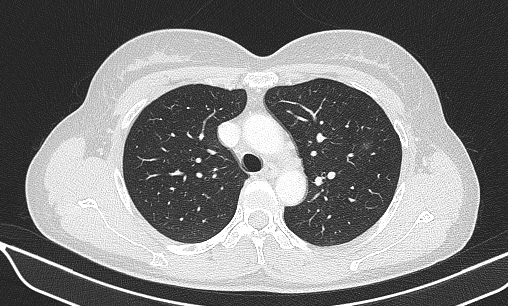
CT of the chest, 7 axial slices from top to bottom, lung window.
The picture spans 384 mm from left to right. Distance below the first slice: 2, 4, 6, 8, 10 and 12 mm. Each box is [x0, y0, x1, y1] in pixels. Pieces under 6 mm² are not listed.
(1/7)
This slice shows a nodule within the left lung, with aerated lung around it, about 10 x 7 mm. This slice lies near the upper end of the tumor. It lies within [360, 140, 372, 148].
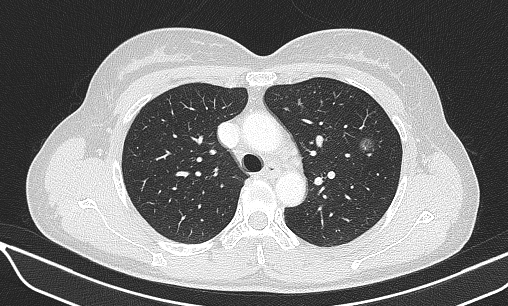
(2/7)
It measures about 14 by 13 mm on this slice. Position: [358, 135, 374, 152].
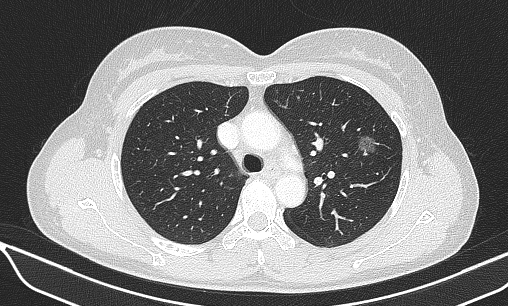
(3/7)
At this level it is about 1.6 x 1.5 cm.
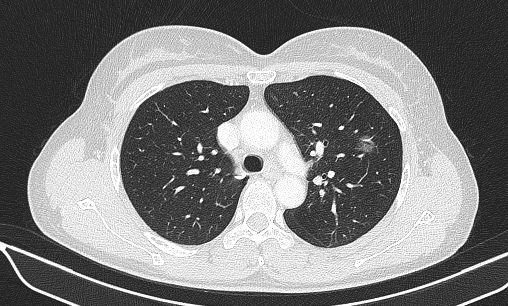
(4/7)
At this level it is about 16 by 14 mm.
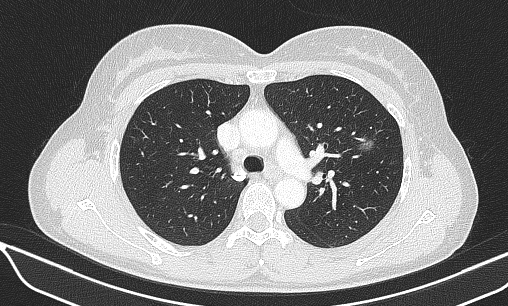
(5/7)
At this level it is about 14 by 13 mm. Its bounding box is [356, 137, 373, 152].
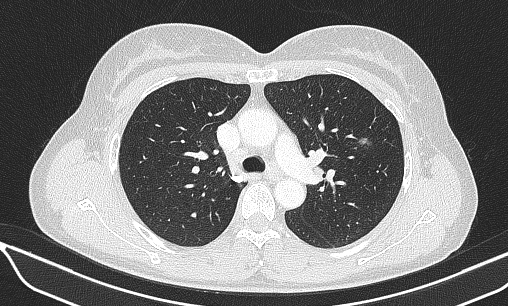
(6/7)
At this level it is about 12 x 10 mm. Location on the image: [358, 137, 372, 150].
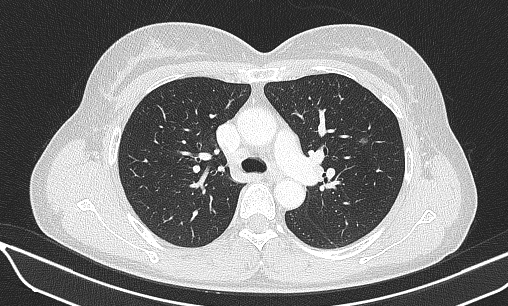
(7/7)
The nodule measures about 10 x 8 mm here. This slice lies near the lower end of the tumor. Position: [360, 138, 371, 147].
Conclusion: Nodule measuring 16 x 15 mm on its widest slice and 14 mm from top to bottom, volume about 1.4 mL. Suspicious for primary lung cancer.